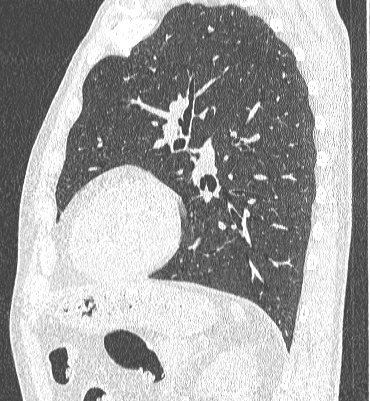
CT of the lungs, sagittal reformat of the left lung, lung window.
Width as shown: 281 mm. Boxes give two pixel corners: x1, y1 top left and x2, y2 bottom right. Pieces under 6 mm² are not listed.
Lesion in the upper left lung, surrounded by aerated lung, anteriorly, about 9 x 5 mm in this plane. This plane passes near the tumor's edge. Location on the image: x1=163 y1=38 x2=167 y2=48.